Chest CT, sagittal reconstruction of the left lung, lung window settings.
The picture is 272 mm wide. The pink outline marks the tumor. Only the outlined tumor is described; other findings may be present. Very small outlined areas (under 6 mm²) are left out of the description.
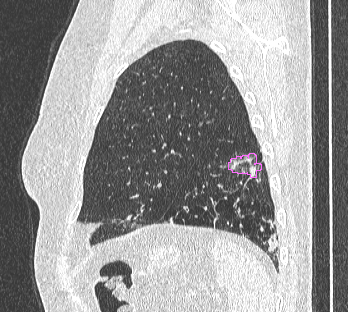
Description: A lesion is seen within the lower left lung, with aerated lung around it, posteriorly; it measures about 25 by 18 mm here.
Summary: Primary lung cancer should be considered.